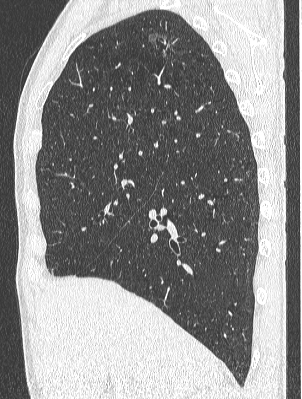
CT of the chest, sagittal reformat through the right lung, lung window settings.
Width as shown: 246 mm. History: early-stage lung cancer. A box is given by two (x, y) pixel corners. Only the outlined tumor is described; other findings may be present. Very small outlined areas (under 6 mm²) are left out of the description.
Findings: This plane shows a lesion in the upper right lung, surrounded by aerated lung, about 26 by 23 mm. Its bounding box is (148, 33)-(177, 57).
IMPRESSION: In keeping with the known early-stage lung cancer.